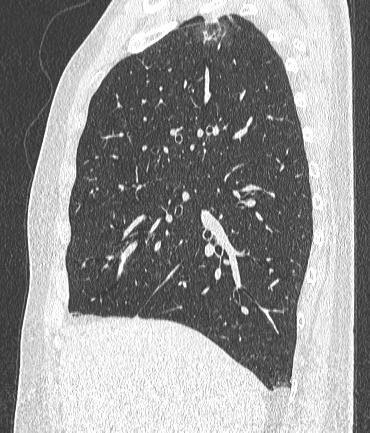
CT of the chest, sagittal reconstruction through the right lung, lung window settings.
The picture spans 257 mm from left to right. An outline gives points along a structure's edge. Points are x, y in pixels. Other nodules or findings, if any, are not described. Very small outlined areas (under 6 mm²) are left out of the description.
Findings: Nodule in the upper right lung, about 22 by 18 mm in this plane. Its edge follows 210,19 217,19 219,22 221,22 223,26 225,26 225,35 220,34 218,42 213,41 211,45 207,45 205,41 198,41 197,36 202,34 200,23 205,23 207,20.
Impression: Concerning for primary lung cancer.